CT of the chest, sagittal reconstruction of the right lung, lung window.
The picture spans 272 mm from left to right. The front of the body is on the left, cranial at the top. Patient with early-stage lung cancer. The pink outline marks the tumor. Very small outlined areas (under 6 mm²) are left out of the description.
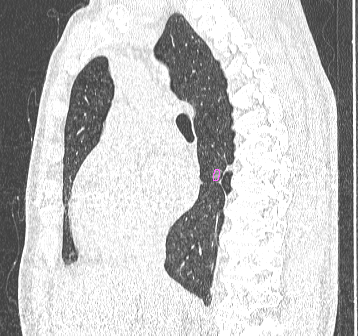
{"findings": "There is a nodule in the right lung, measuring about 8 by 4 mm on this plane. Only the margin of the tumor lies in this plane."}